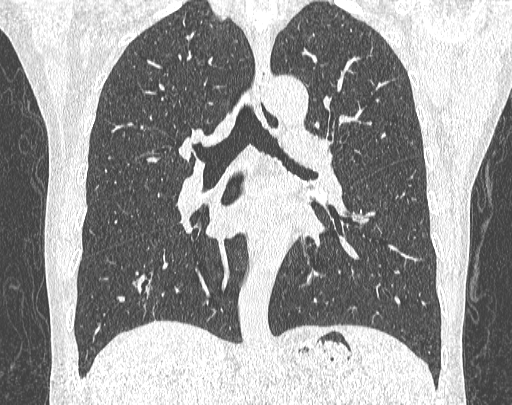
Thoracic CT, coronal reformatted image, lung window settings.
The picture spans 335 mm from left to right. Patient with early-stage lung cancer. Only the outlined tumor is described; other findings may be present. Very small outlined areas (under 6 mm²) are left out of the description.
Description: Nodule in the lower right lung, surrounded by aerated lung, about 17 by 11 mm in this plane.
Conclusion: In keeping with the known early-stage lung cancer.